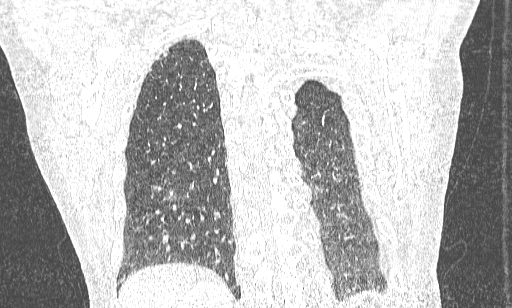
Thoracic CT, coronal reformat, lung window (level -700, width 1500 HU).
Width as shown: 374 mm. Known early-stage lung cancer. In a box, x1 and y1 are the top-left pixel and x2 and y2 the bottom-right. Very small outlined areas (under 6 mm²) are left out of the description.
Description: There is a nodule within the lower right lung, with aerated lung around it, measuring about 1.3 x 1.2 cm on this plane. Location on the image: x1=165 y1=190 x2=180 y2=207.
Summary: This is the known early-stage lung cancer.